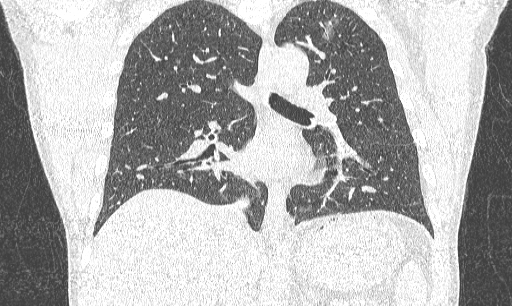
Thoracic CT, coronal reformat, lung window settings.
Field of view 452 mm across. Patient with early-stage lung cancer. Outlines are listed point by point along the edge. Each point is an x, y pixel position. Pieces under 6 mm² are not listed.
This plane shows a nodule within the upper left lung, with aerated lung around it, about 27 x 21 mm. Its outline runs through 333,16 342,16 344,18 344,21 342,23 337,24 340,27 339,31 340,36 339,38 327,41 323,38 323,32 321,30 321,24 323,22 329,22. In keeping with the known early-stage lung cancer.